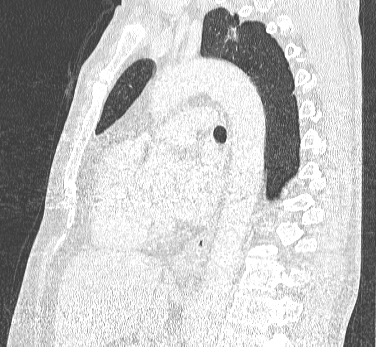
Chest CT, sagittal reformat of the left lung, lung window settings.
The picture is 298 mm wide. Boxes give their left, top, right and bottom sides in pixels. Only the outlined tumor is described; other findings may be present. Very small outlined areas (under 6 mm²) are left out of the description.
There is a lesion in the upper left lung, measuring about 1.7 x 1.7 cm on this plane. Only the margin of the tumor lies in this plane. Position: left=223, top=25, right=239, bottom=42.